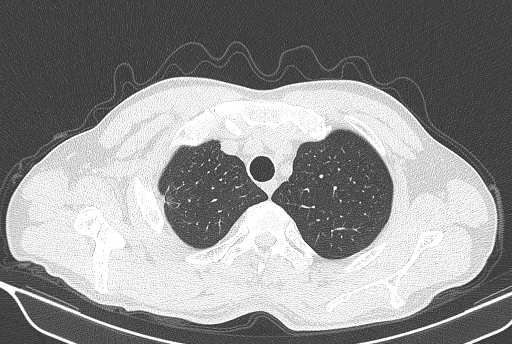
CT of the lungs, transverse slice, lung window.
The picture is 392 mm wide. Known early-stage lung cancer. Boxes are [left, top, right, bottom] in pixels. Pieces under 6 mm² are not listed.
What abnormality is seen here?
The outlined tumor is cut in two separate parts on this slice. The tumor lies in the upper right lung, surrounded by aerated lung. Part 1 measures about 12 x 9 mm. Part 2 measures about 4 x 3 mm. This is the known early-stage lung cancer.
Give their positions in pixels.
Part 1. Position: [167, 193, 179, 207]. Part 2. Its bounding box is [166, 188, 168, 191].